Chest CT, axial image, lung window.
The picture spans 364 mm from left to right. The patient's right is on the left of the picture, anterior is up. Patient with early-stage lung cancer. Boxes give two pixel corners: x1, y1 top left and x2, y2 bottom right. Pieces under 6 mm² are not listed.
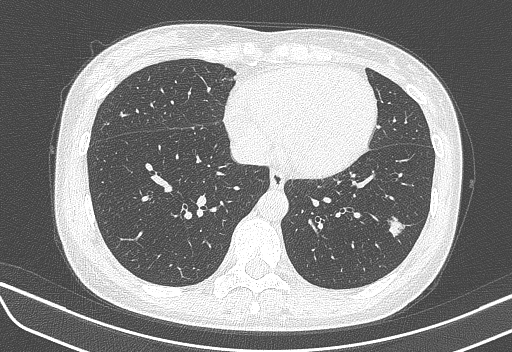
On this image: A solid nodule is seen within the lower left lung, with aerated lung around it, posteriorly; it measures about 15 by 12 mm here. Location on the image: x1=389 y1=217 x2=404 y2=236.
Summary: In keeping with the known early-stage lung cancer.